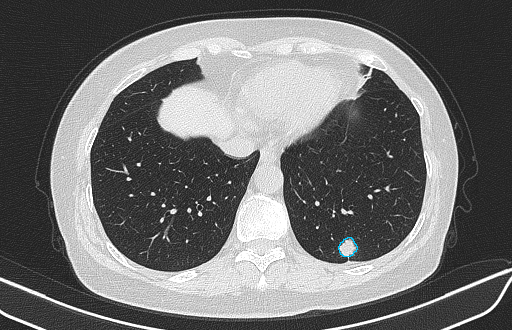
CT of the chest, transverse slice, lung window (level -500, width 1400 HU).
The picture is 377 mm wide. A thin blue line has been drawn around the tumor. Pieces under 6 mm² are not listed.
- Findings: A solid nodule is seen within the lower left lung, with aerated lung around it, posteriorly; it measures about 14 x 13 mm here.
- Impression: Suspicious for primary lung cancer.